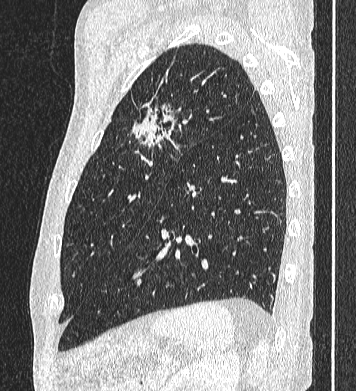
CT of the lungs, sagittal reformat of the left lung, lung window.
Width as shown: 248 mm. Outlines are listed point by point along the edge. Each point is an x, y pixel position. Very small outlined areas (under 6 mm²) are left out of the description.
On this image: A mass is seen in the mid left lung, surrounded by aerated lung; it measures about 3.7 x 2.7 cm here. Its outline runs through 164,104 171,106 172,115 175,121 174,127 170,132 170,140 166,140 164,143 155,143 151,146 147,146 146,144 145,146 142,146 139,140 132,140 136,122 142,121 145,118 148,109 157,109 158,111 160,106.
Summary: Primary lung cancer should be considered.